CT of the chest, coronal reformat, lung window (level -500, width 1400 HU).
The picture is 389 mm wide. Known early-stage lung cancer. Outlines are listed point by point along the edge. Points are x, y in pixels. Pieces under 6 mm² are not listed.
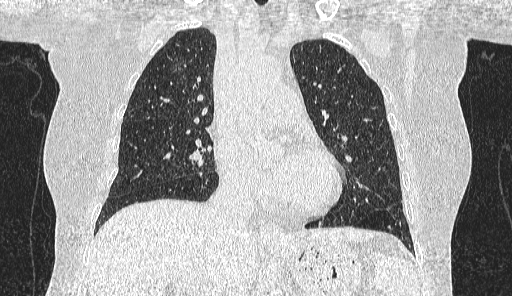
- Findings: A nodule is seen in the upper right lung, surrounded by aerated lung; it measures about 15 by 12 mm here.
- Position: Its edge follows 175,58 187,59 187,67 183,67 180,73 177,69 175,73 173,71 173,68 175,65.
- Impression: In keeping with the known early-stage lung cancer.